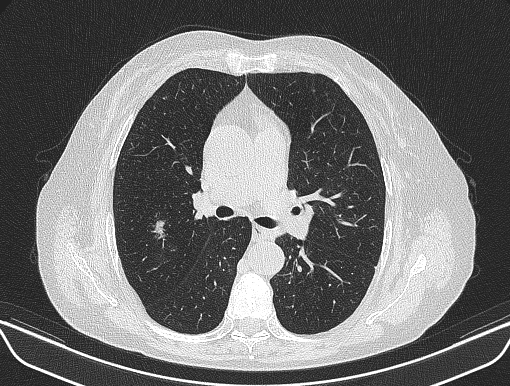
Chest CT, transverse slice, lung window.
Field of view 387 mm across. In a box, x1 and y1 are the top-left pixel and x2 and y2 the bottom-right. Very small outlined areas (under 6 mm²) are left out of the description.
Findings: This slice shows a nodule in the mid right lung, surrounded by aerated lung, about 14 x 9 mm. It lies within x1=155 y1=220 x2=166 y2=237.
Conclusion: Concerning for primary lung cancer.